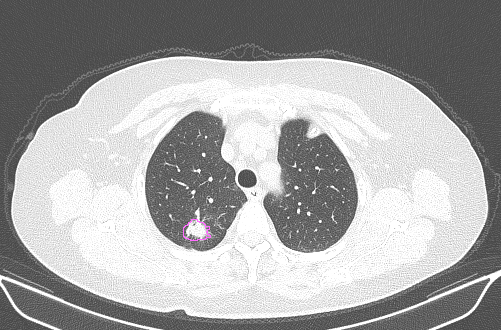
Thoracic CT, transverse slice through the upper lungs, lung window settings.
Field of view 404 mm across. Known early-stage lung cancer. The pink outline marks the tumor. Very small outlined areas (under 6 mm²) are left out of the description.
A lesion is seen within the upper right lung, toward the back; it measures about 22 x 17 mm here. This is the known early-stage lung cancer.